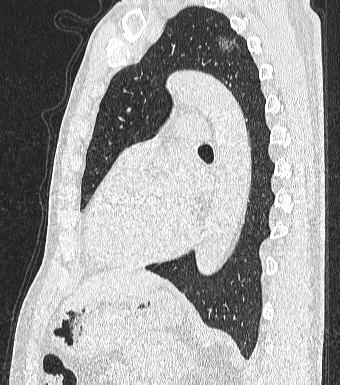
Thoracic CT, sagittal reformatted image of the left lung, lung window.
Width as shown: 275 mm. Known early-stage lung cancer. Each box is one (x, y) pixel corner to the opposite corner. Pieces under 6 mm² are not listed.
Findings: A nodule is seen in the upper left lung, surrounded by aerated lung; it measures about 17 by 16 mm here. Position: (217, 35) to (235, 53).
IMPRESSION: In keeping with the known early-stage lung cancer.